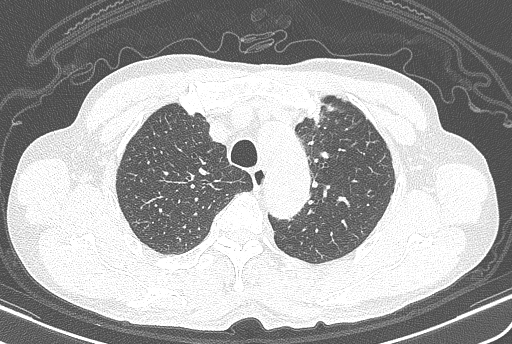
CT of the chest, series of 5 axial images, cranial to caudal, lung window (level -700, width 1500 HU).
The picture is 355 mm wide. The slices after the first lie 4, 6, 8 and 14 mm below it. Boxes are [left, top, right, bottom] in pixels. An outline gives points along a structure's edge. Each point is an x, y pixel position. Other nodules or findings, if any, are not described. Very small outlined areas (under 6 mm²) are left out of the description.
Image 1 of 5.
This slice shows a nodule in the upper left lung, anteriorly, about 1.8 x 1.2 cm. It lies within [314, 108, 332, 128].
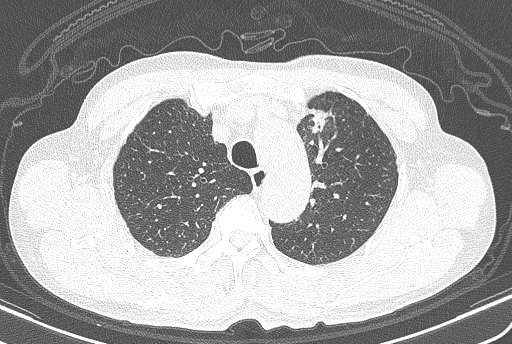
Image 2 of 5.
Nodule in the upper left lung, surrounded by aerated lung, anteriorly, about 23 x 17 mm in this plane. Location on the image: [309, 108, 332, 135].
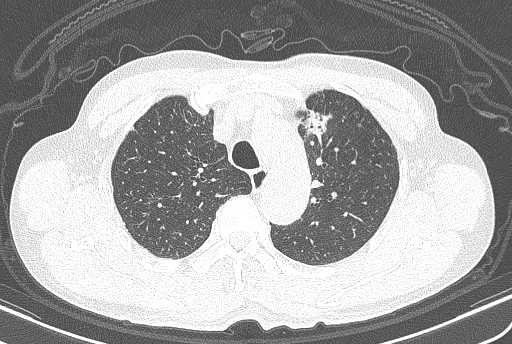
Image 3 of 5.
At this level it is about 23 x 19 mm. Location on the image: [303, 109, 331, 136].
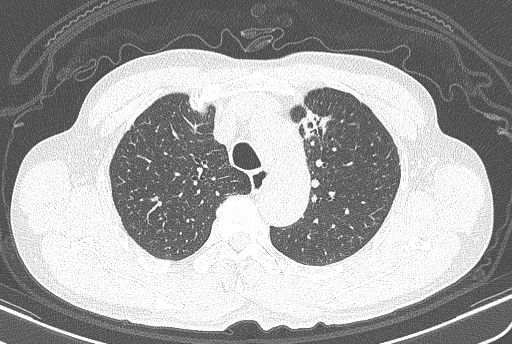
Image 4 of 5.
This slice shows a nodule within the upper left lung, toward the front, about 23 by 20 mm. Location on the image: [301, 111, 329, 138].
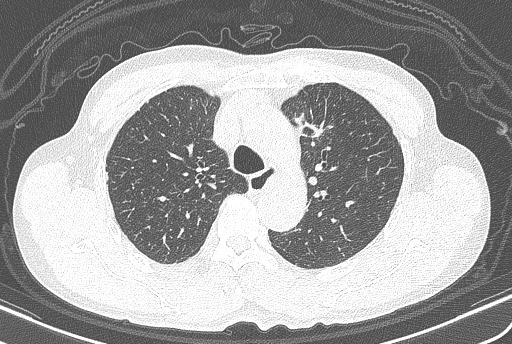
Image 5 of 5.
It measures about 16 x 8 mm on this slice. This slice lies near the lower end of the tumor. Its edge follows 308,121 313,121 315,125 319,127 324,126 326,130 324,132 315,132 311,126 308,127 305,124.
Conclusion: Nodule measuring 23 x 20 mm on its widest slice and 18 mm from top to bottom, volume about 3.1 mL. Concerning for primary lung cancer.